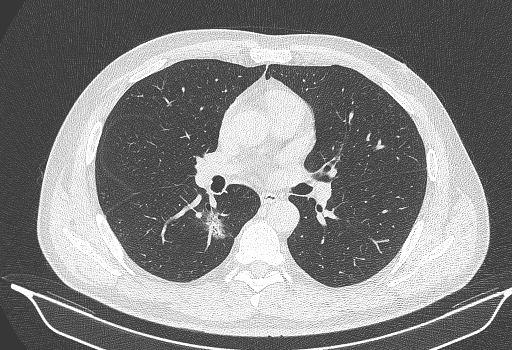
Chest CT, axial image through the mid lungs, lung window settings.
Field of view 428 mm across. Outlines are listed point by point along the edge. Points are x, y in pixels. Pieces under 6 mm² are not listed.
{"findings": "A nodule is seen in the mid right lung, posteriorly; it measures about 2.8 x 2.2 cm here.", "position": "209,210 211,210 217,214 221,212 224,215 223,217 226,229 226,235 222,239 210,236 206,227 207,225 205,223 202,223 205,220 202,216 203,213 207,212.", "impression": "Suspicious for primary lung cancer."}